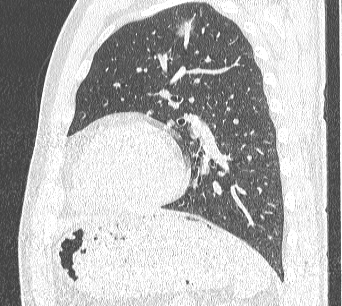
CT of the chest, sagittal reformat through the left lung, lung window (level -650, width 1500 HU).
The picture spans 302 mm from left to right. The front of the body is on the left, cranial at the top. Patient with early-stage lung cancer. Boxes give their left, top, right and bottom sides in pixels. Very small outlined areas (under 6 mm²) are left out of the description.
A nodule is seen in the upper left lung, surrounded by aerated lung; it measures about 28 by 25 mm here. It lies within left=172, top=16, right=199, bottom=42. In keeping with the known early-stage lung cancer.